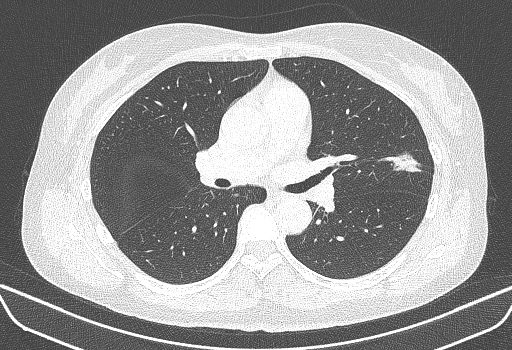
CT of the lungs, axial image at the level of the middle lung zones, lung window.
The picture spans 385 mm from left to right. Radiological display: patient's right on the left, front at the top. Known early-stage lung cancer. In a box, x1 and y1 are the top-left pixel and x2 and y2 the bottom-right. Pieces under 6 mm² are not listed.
There is a solid nodule within the mid left lung, with aerated lung around it, measuring about 25 x 17 mm on this slice. Its bounding box is x1=391 y1=150 x2=421 y2=175. In keeping with the known early-stage lung cancer.